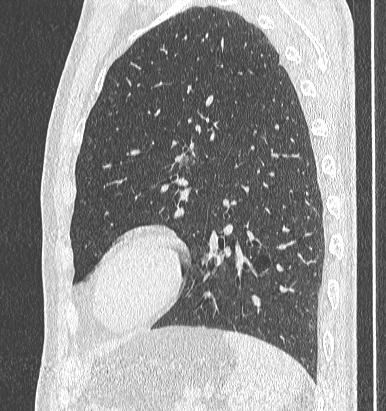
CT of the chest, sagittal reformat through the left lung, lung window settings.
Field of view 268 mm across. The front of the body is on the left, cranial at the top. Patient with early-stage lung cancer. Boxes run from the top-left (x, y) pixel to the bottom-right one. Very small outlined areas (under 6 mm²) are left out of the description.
- Findings: There is a pure ground-glass nodule in the mid left lung, surrounded by aerated lung, measuring about 20 by 15 mm on this plane.
- Position: Its bounding box is (179, 144) to (201, 169).
- Impression: In keeping with the known early-stage lung cancer.